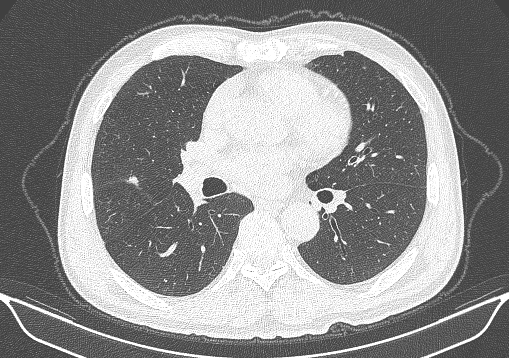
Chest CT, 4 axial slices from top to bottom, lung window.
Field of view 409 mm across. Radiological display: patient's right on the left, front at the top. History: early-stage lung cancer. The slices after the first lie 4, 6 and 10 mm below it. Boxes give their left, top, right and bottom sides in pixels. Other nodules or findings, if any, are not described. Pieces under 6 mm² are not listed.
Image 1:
A solid nodule is seen within the right lung, with aerated lung around it; it measures about 12 by 10 mm here. Position: left=126, top=175, right=139, bottom=188.
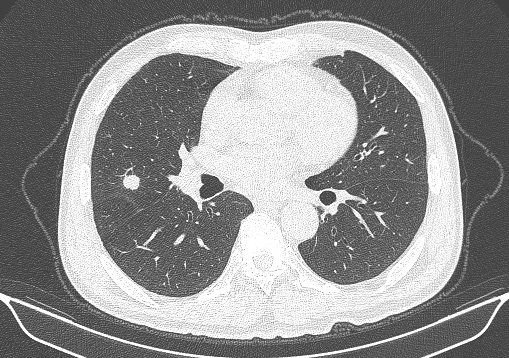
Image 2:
It measures about 16 by 14 mm on this slice.
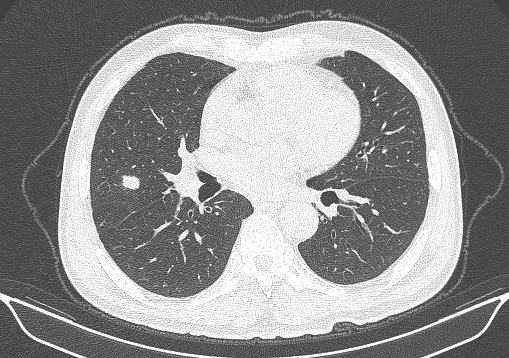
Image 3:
At this level it is about 15 by 13 mm.
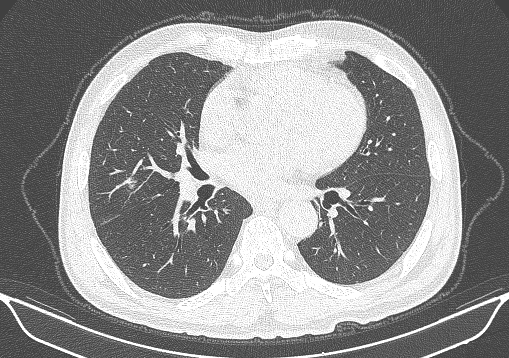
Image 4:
It measures about 1.1 x 1.0 cm on this slice. Its bounding box is left=123, top=177, right=136, bottom=189.
Summary: Solid nodule measuring 16 by 14 mm on its widest slice and 14 mm from top to bottom, volume about 1.4 mL. In keeping with the known early-stage lung cancer.